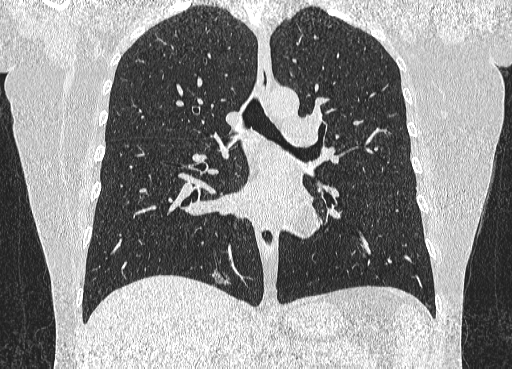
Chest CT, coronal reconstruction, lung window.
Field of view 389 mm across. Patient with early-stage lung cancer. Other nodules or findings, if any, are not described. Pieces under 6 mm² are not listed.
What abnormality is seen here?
This plane shows a nodule within the lower right lung, about 1.8 x 1.2 cm. This is the known early-stage lung cancer.